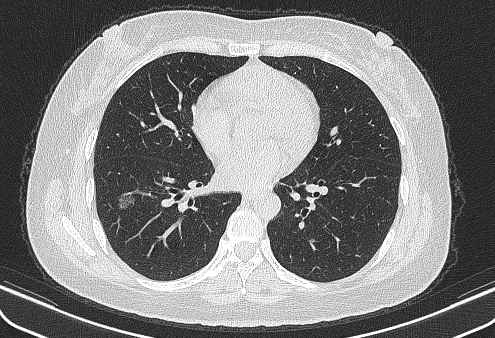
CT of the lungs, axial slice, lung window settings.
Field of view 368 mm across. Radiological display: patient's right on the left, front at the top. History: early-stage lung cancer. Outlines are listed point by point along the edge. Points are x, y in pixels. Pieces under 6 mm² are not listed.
Nodule within the right lung, with aerated lung around it, about 14 x 12 mm in this plane. Its edge follows (123, 194) (126, 194) (128, 198) (131, 197) (135, 198) (135, 201) (132, 206) (127, 209) (120, 207) (118, 204) (118, 201). This is the known early-stage lung cancer.